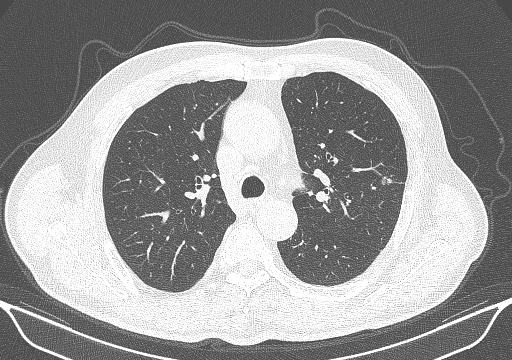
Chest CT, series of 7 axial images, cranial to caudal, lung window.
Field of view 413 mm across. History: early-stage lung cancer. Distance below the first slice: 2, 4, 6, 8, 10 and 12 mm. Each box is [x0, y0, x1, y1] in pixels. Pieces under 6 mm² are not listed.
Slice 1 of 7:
There is a nodule in the left lung, surrounded by aerated lung, measuring about 11 by 9 mm on this slice. Its bounding box is [381, 176, 393, 185].
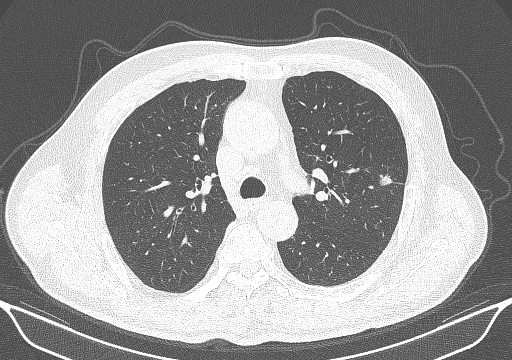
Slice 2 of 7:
The solid nodule measures about 14 x 10 mm here. It lies within [378, 175, 394, 185].
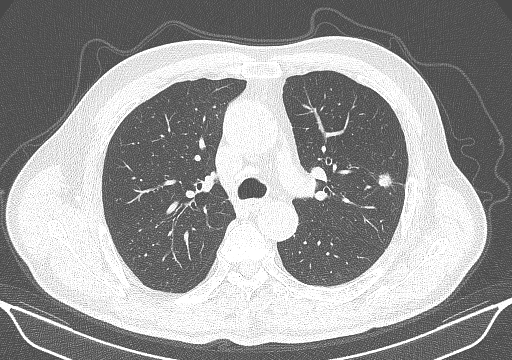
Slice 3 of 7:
It measures about 1.4 x 1.3 cm on this slice. It lies within [378, 173, 392, 187].
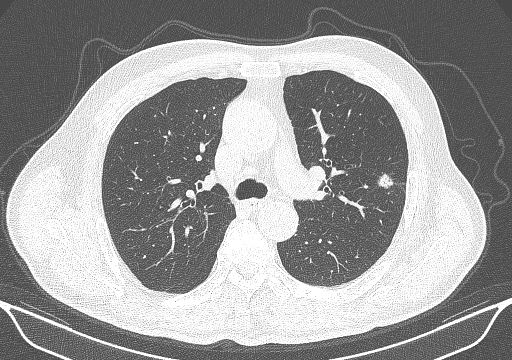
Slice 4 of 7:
There is a solid nodule in the mid left lung, surrounded by aerated lung, measuring about 15 by 13 mm on this slice. It lies within [376, 174, 393, 189].
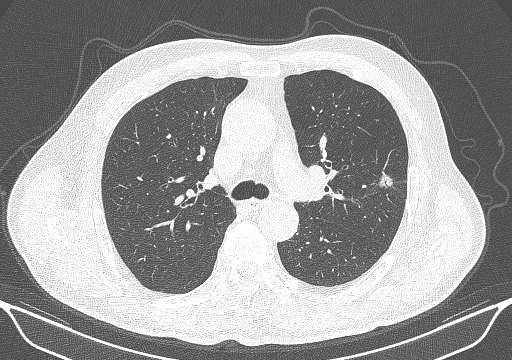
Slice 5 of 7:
At this level it is about 1.3 x 1.3 cm. It lies within [378, 174, 393, 188].
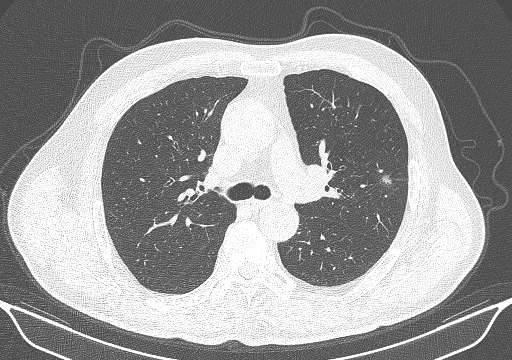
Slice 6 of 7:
At this level it is about 12 by 9 mm. Position: [380, 175, 391, 186].
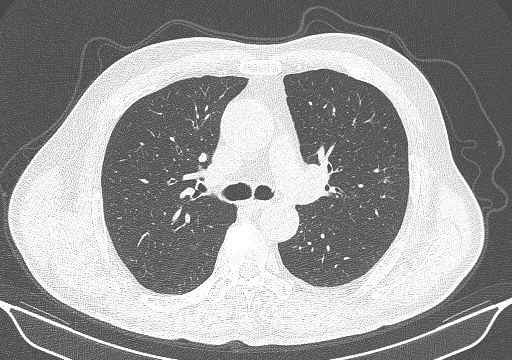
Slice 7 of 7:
At this level it is about 6 x 4 mm. This slice lies near the lower end of the tumor. Its bounding box is [383, 176, 387, 183].
Impression: The solid nodule measures 15 by 13 mm at its widest and spans 16 mm craniocaudally. In keeping with the known early-stage lung cancer.